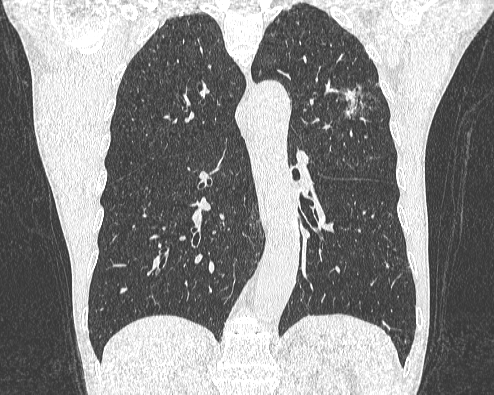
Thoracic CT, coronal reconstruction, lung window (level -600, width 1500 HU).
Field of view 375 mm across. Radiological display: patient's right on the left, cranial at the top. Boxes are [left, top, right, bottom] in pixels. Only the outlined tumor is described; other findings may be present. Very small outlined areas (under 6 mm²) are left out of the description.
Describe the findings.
A mass is seen in the upper left lung, surrounded by aerated lung; it measures about 35 x 30 mm here. Suspicious for primary lung cancer.
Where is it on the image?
It lies within [332, 83, 375, 123].